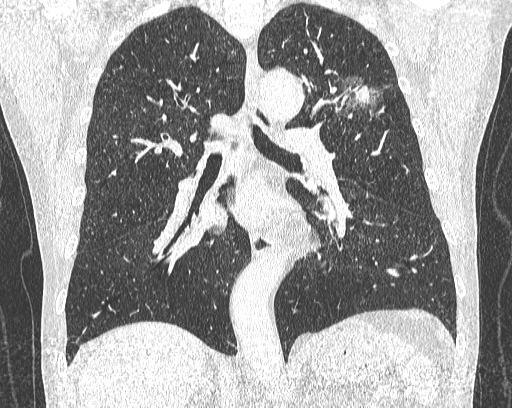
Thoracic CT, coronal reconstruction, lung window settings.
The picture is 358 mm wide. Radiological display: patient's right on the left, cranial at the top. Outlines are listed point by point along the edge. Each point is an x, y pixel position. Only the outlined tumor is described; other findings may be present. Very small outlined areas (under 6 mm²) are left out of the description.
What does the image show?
There is a mass in the upper left lung, surrounded by aerated lung, measuring about 36 by 28 mm on this plane. Primary lung cancer should be considered.
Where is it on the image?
Outline: 350,73 359,77 361,82 375,87 382,97 380,108 372,111 368,103 358,103 355,112 349,115 340,100 335,101 334,97 339,97 342,90 336,89 335,84 343,83.